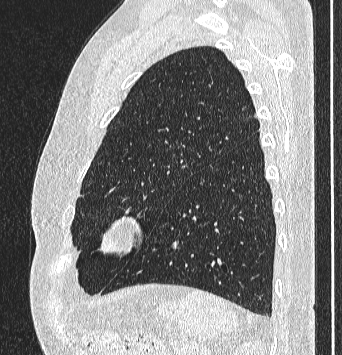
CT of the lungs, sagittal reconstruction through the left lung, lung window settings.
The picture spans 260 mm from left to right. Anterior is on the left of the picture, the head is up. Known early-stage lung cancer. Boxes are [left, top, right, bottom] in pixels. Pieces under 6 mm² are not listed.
- Findings: There is a nodule within the left lung, posteriorly, measuring about 15 x 8 mm on this plane.
- Position: It lies within [238, 113, 256, 123].
- Impression: This is the known early-stage lung cancer.